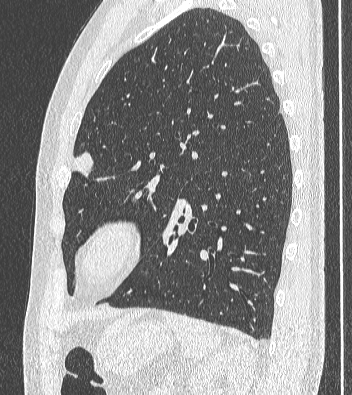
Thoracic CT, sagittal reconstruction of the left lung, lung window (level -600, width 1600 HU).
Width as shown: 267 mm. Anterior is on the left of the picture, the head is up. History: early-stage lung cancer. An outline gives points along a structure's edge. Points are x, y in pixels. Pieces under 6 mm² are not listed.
Findings: A solid nodule is seen in the mid left lung, anteriorly; it measures about 2.2 x 1.7 cm here. Its edge follows (85, 151) (87, 151) (93, 159) (93, 164) (90, 170) (91, 175) (89, 178) (80, 177) (79, 172) (72, 165) (72, 162) (75, 160) (76, 157) (79, 154) (84, 153).
Impression: In keeping with the known early-stage lung cancer.